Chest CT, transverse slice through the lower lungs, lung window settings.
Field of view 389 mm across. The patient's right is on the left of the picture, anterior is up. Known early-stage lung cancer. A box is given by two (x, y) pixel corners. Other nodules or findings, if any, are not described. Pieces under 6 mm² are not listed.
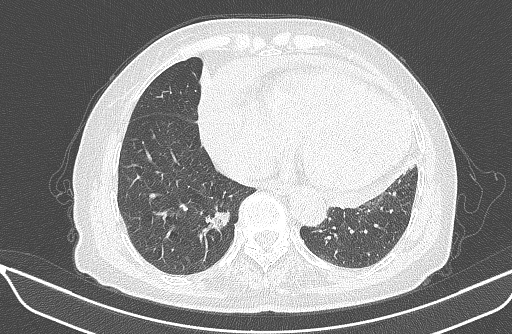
This slice shows a solid nodule in the lower right lung, toward the back, about 2.0 x 1.3 cm. Its bounding box is (207, 213)-(230, 230). In keeping with the known early-stage lung cancer.